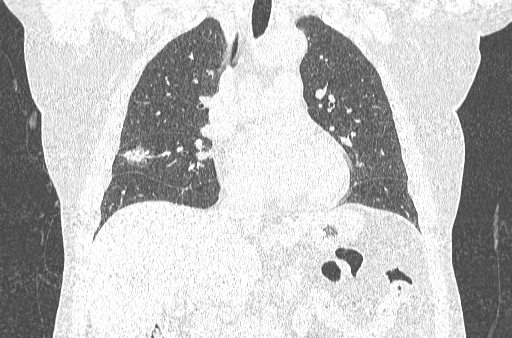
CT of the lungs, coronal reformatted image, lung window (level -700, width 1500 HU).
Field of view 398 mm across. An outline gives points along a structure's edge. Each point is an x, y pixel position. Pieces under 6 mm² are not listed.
Nodule in the right lung, surrounded by aerated lung, about 2.4 x 2.2 cm in this plane. Its edge follows 139,143 140,145 143,145 150,151 150,156 148,158 148,164 144,168 132,170 129,163 125,162 124,156 125,147 126,145 134,145. Primary lung cancer should be considered.